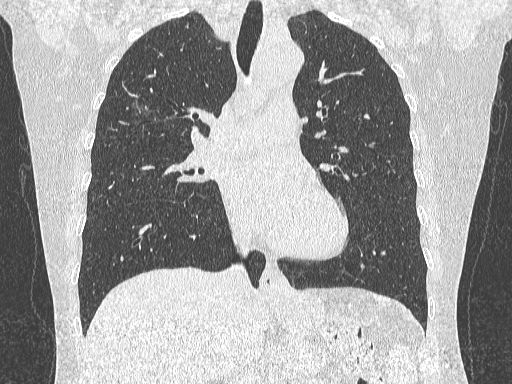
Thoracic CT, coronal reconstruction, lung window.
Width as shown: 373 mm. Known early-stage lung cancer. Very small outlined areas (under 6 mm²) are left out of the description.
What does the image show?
This plane shows a pure ground-glass nodule in the right lung, surrounded by aerated lung, about 2.1 x 1.5 cm. In keeping with the known early-stage lung cancer.